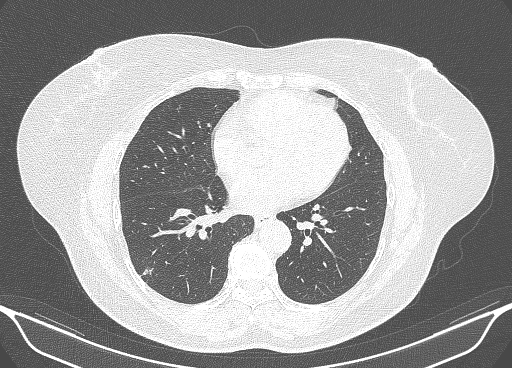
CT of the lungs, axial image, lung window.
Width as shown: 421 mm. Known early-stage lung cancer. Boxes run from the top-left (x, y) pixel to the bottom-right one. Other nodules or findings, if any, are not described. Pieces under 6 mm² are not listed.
Findings: This slice shows a nodule within the right lung, with aerated lung around it, posteriorly, about 9 by 8 mm. Position: (143, 267) to (153, 276).
Conclusion: This is the known early-stage lung cancer.